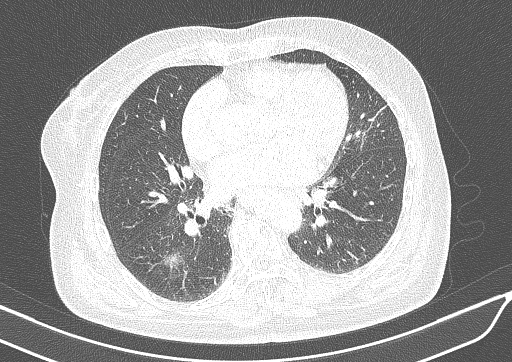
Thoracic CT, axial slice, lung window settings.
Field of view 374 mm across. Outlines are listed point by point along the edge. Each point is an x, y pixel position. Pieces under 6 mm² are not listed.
On this image: Nodule in the lower right lung, surrounded by aerated lung, posteriorly, about 16 x 14 mm in this plane. Its outline runs through (175, 252) (178, 252) (182, 256) (181, 258) (182, 263) (177, 270) (174, 269) (170, 270) (162, 260) (166, 255) (173, 254).
IMPRESSION: Primary lung cancer should be considered.